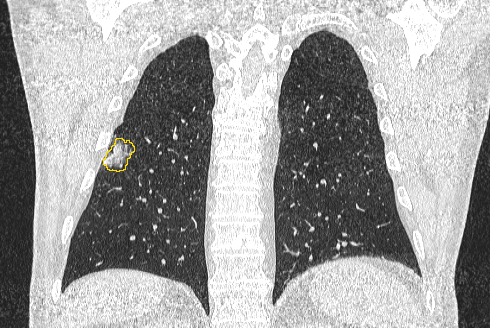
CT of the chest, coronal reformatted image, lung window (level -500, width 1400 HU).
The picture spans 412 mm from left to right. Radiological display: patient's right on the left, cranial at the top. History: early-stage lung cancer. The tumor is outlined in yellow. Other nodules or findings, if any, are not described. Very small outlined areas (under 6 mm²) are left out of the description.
- Findings: There is a lesion in the mid right lung, measuring about 29 by 20 mm on this plane.
- Impression: In keeping with the known early-stage lung cancer.